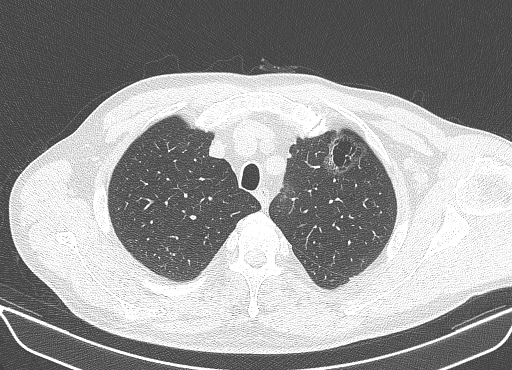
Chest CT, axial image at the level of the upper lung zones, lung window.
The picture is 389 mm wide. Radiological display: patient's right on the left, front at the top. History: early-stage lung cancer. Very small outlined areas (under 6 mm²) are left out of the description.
Description: A mass is seen in the upper left lung, surrounded by aerated lung, toward the front; it measures about 35 by 30 mm here.
IMPRESSION: This is the known early-stage lung cancer.